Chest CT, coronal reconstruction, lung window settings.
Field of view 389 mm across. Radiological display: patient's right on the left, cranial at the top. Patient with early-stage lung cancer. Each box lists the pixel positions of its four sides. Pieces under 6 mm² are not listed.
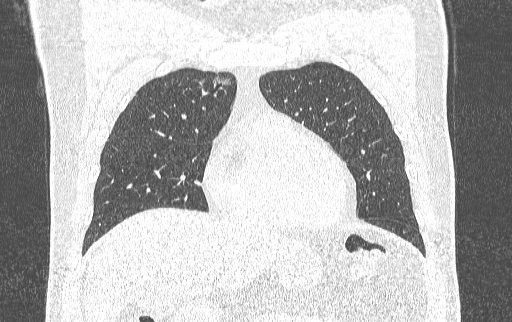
Description: There is a nodule in the upper right lung, measuring about 15 x 13 mm on this plane. Position: left=212, top=75, right=230, bottom=91.
IMPRESSION: In keeping with the known early-stage lung cancer.